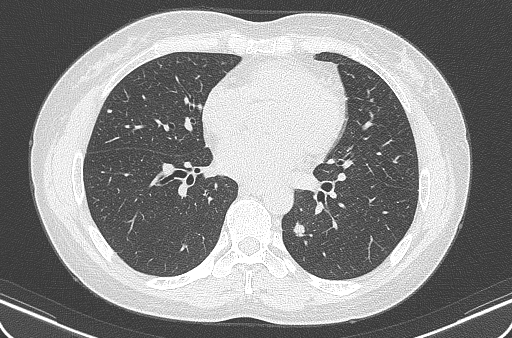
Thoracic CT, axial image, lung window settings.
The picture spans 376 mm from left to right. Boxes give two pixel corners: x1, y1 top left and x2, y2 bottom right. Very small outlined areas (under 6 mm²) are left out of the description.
{"findings": "Solid nodule in the left lung, toward the back, about 10 x 9 mm in this plane.", "position": "x1=294 y1=225 x2=306 y2=236.", "impression": "Suspicious for primary lung cancer."}